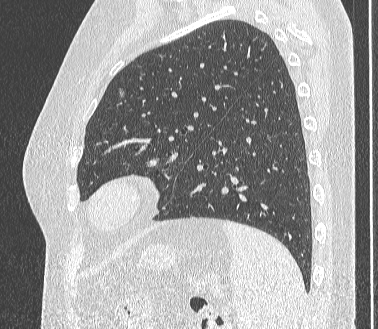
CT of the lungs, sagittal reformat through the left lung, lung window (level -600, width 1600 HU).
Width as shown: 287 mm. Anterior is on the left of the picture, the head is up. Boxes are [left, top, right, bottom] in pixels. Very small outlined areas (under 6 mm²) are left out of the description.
On this image: There is a nodule in the upper left lung, surrounded by aerated lung, measuring about 10 x 9 mm on this plane. It lies within [181, 42, 191, 52].
IMPRESSION: Primary lung cancer should be considered.